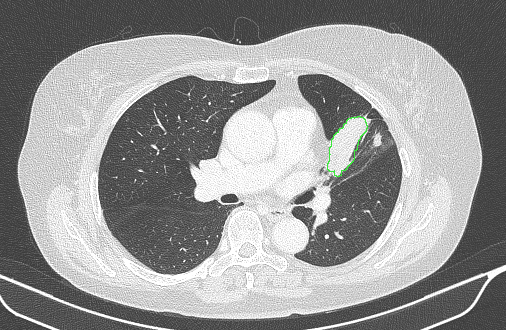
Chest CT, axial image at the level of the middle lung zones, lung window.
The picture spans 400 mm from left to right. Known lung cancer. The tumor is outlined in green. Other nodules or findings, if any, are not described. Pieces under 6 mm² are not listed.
On this image: Solid mass within the mid left lung, about 5.0 x 2.2 cm in this plane.
Summary: This is the known lung cancer.